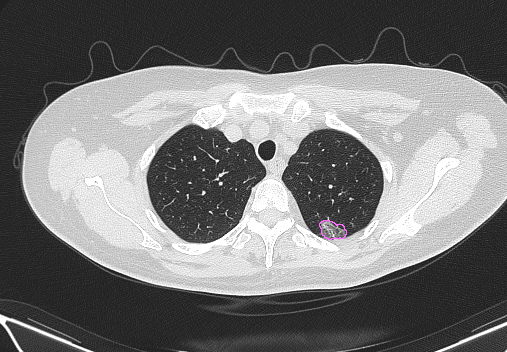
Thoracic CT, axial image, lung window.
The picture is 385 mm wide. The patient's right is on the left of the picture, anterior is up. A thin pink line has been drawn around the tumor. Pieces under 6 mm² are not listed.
Findings: A nodule is seen within the upper left lung, posteriorly; it measures about 21 x 13 mm here.
Impression: Concerning for primary lung cancer.